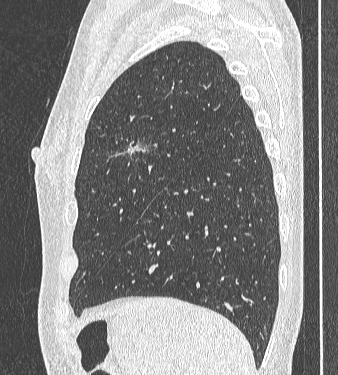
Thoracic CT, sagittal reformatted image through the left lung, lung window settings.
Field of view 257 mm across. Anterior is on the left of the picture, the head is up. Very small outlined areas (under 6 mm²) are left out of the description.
- Findings: This plane shows a lesion in the mid left lung, surrounded by aerated lung, about 29 x 17 mm.
- Impression: Primary lung cancer should be considered.